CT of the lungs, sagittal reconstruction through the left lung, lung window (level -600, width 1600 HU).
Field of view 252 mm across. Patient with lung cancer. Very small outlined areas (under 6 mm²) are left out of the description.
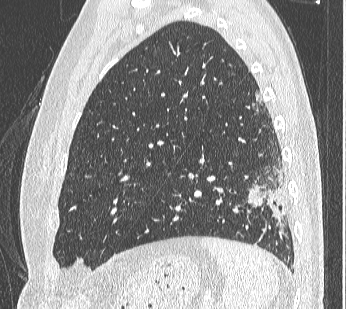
FINDINGS: This plane shows a mass in the lower left lung, toward the back, about 41 by 40 mm.
IMPRESSION: In keeping with the known lung cancer.